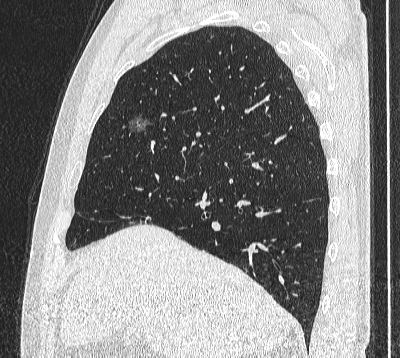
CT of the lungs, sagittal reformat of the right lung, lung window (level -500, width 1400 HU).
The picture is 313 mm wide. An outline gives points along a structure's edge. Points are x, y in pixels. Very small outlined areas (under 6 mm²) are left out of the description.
Pure ground-glass nodule in the mid right lung, surrounded by aerated lung, anteriorly, about 17 x 15 mm in this plane. Outline: 135,114 142,114 143,119 144,120 146,119 148,121 146,129 144,130 143,133 131,132 130,121. Primary lung cancer should be considered.